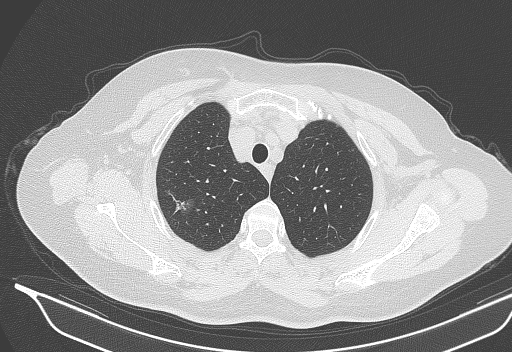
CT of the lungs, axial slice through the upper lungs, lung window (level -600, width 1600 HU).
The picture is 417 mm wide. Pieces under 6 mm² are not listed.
Findings: This slice shows a lesion within the upper right lung, with aerated lung around it, about 2.1 x 1.8 cm.
Impression: Primary lung cancer should be considered.